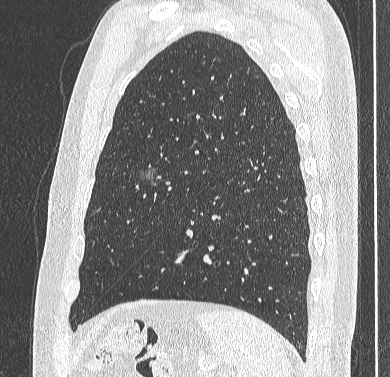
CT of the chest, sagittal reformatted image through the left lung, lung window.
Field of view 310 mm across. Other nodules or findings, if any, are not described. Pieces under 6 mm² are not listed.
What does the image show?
There is a nodule in the mid left lung, surrounded by aerated lung, toward the front, measuring about 18 by 15 mm on this plane. Primary lung cancer should be considered.